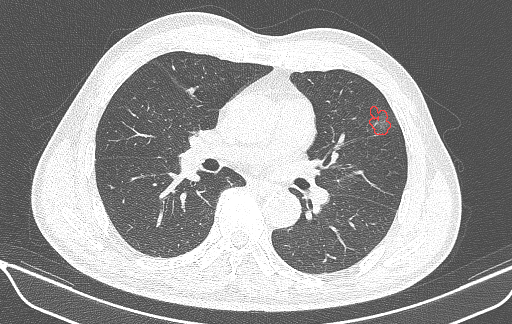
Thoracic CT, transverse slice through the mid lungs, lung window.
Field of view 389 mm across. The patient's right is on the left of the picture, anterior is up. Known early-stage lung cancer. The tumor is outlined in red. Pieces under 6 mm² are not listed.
- Findings: A nodule is seen within the mid left lung, with aerated lung around it; it measures about 22 x 14 mm here.
- Impression: This is the known early-stage lung cancer.